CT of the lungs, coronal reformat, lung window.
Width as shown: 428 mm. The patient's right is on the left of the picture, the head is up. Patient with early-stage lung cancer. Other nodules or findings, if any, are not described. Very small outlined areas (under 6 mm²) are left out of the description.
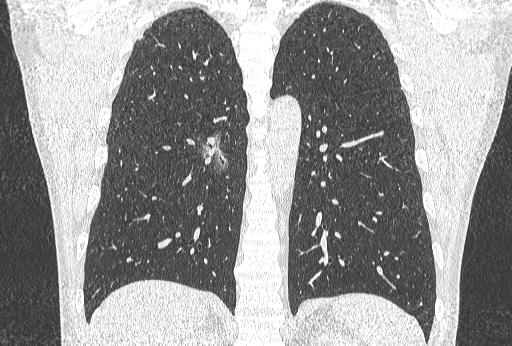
On this image: There is a nodule in the mid right lung, measuring about 3.3 x 2.3 cm on this plane.
Summary: In keeping with the known early-stage lung cancer.